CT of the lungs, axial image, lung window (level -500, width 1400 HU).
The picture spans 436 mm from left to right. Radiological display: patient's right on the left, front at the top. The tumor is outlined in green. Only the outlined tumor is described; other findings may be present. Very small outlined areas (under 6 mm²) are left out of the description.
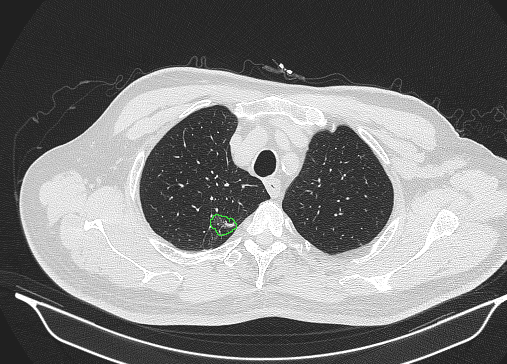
Findings: This slice shows a nodule in the upper right lung, toward the back, about 22 x 16 mm.
Summary: Primary lung cancer should be considered.